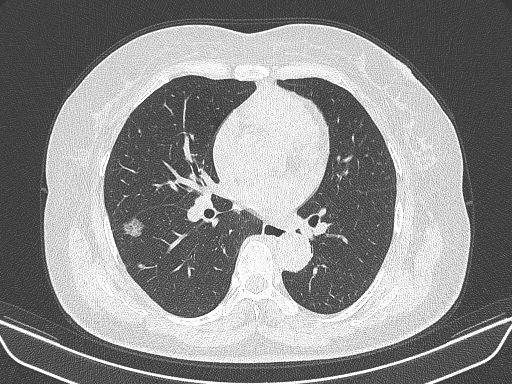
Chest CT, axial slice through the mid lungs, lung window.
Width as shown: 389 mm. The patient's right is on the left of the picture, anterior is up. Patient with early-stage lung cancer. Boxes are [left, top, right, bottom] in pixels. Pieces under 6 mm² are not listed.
- Findings: This slice shows a nodule in the mid right lung, surrounded by aerated lung, about 16 x 13 mm.
- Position: [124, 220, 144, 236].
- Impression: This is the known early-stage lung cancer.